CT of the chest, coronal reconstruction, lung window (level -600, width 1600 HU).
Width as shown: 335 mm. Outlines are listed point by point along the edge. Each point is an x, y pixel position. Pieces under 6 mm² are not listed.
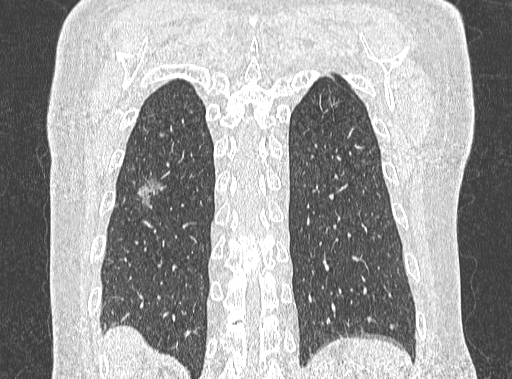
There is a nodule in the mid right lung, surrounded by aerated lung, measuring about 21 x 16 mm on this plane. Its edge follows 149,176 155,176 159,180 160,193 153,199 151,205 144,205 139,195 139,184 140,180 143,180 144,182 146,177. Suspicious for primary lung cancer.